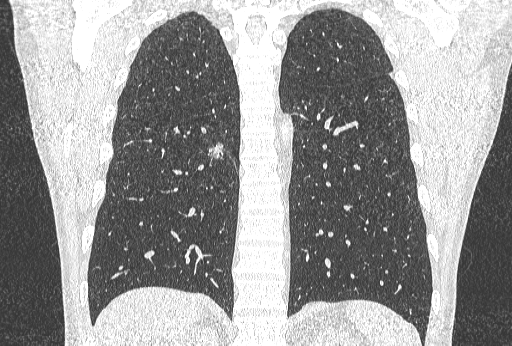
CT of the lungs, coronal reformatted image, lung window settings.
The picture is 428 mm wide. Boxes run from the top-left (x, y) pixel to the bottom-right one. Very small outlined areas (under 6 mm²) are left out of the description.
Findings: Nodule within the mid right lung, about 1.8 x 1.6 cm in this plane. Location on the image: (208, 141) to (226, 158).
IMPRESSION: Concerning for primary lung cancer.